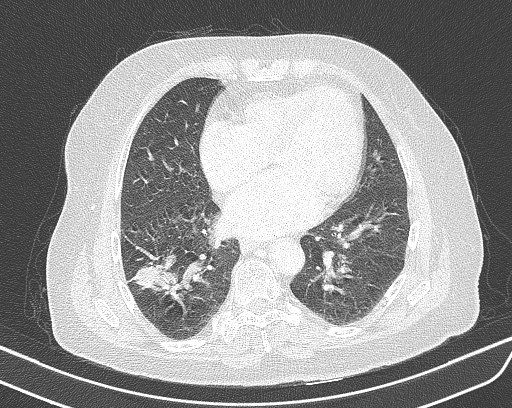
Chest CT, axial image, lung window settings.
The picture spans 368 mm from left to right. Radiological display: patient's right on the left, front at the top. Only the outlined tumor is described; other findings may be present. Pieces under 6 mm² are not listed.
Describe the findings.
There is a lesion in the right lung, toward the back, measuring about 3.0 x 2.3 cm on this slice. Concerning for primary lung cancer.